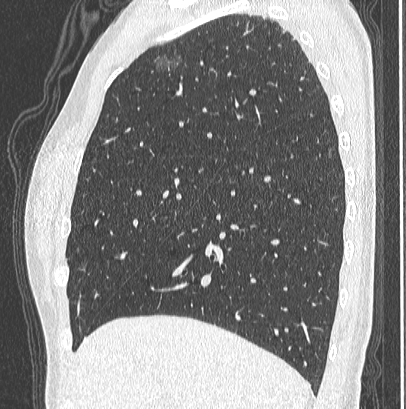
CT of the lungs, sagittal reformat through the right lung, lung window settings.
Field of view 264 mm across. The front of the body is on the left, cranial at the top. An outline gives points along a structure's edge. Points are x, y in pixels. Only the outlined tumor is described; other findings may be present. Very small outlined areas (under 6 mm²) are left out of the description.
FINDINGS: There is a nodule within the upper right lung, with aerated lung around it, anteriorly, measuring about 19 by 13 mm on this plane. Its edge follows (168, 49) (171, 49) (173, 52) (178, 52) (183, 58) (183, 62) (182, 64) (177, 64) (175, 67) (170, 67) (168, 70) (159, 71) (157, 68) (158, 58) (164, 55).
Impression: Primary lung cancer should be considered.